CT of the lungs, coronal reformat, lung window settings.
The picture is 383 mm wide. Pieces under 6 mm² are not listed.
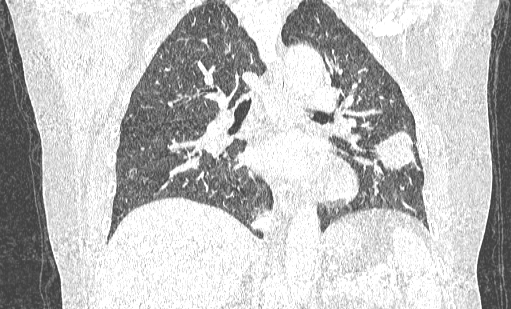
There is a solid mass within the left lung, measuring about 33 x 29 mm on this plane. Concerning for primary lung cancer.